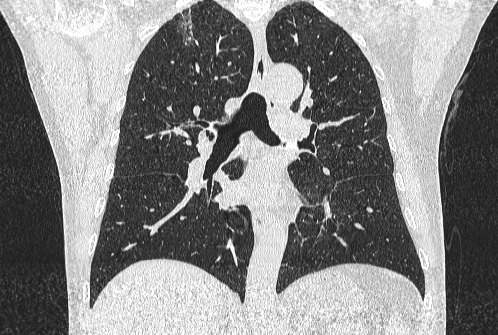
CT of the lungs, coronal reformatted image, lung window.
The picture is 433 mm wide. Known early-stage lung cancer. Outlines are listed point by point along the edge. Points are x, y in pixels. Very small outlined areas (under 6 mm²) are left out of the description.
- Findings: Nodule within the upper right lung, about 32 x 17 mm in this plane.
- Position: Its edge follows (183, 10) (185, 12) (191, 12) (194, 17) (193, 23) (196, 30) (193, 32) (193, 44) (189, 44) (185, 42) (184, 32) (181, 31) (178, 28) (177, 21) (180, 19) (181, 17) (180, 13).
- Impression: In keeping with the known early-stage lung cancer.